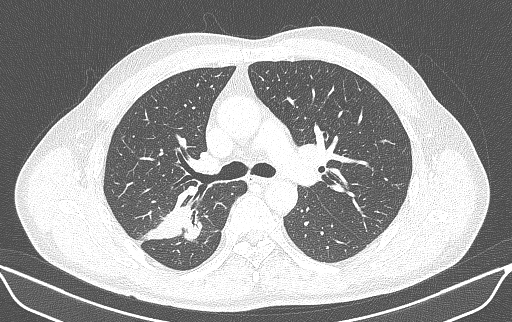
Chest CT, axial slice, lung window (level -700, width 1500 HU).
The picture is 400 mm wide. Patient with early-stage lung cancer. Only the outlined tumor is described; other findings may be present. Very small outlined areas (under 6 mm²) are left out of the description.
This slice shows a solid mass within the mid right lung, with aerated lung around it, toward the back, about 4.5 x 2.9 cm. This is the known early-stage lung cancer.